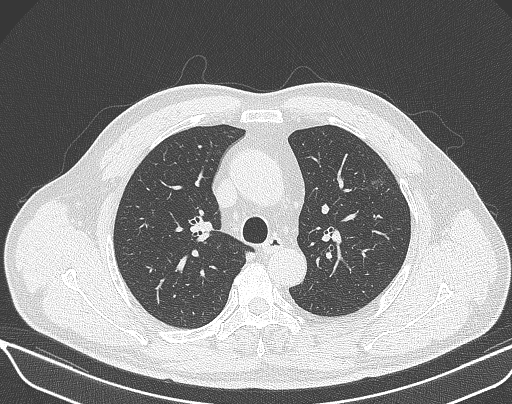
CT of the lungs, axial slice, lung window settings.
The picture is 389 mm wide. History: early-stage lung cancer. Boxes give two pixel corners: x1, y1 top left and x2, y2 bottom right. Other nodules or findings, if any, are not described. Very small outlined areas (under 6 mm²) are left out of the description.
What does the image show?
A nodule is seen in the upper left lung, surrounded by aerated lung, toward the front; it measures about 9 x 8 mm here. This slice lies near the lower end of the tumor.
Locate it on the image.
It lies within x1=374 y1=180 x2=383 y2=189.